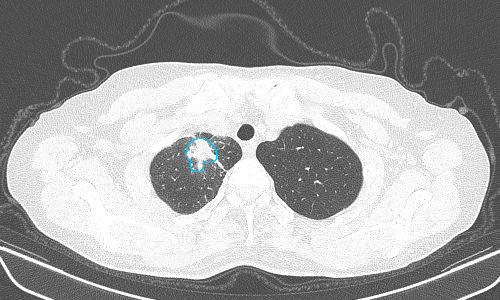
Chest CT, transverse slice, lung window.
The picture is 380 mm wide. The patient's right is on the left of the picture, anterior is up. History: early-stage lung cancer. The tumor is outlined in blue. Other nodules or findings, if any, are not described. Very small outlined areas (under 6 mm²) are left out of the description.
On this image: There is a lesion in the upper right lung, measuring about 26 x 23 mm on this slice.
Conclusion: In keeping with the known early-stage lung cancer.